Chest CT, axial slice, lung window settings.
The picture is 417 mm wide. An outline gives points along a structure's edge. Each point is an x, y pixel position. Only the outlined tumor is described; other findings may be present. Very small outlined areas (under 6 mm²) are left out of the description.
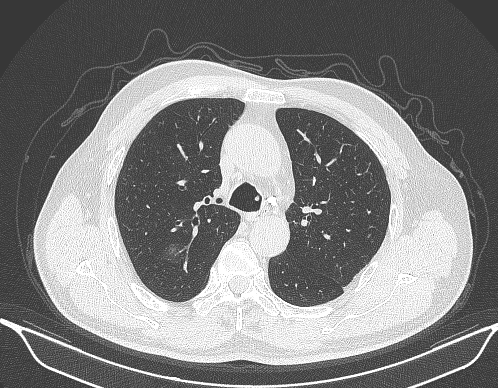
Findings: This slice shows a pure ground-glass nodule within the right lung, with aerated lung around it, posteriorly, about 19 by 15 mm. Its outline runs through (172, 244) (175, 245) (176, 247) (180, 248) (181, 250) (180, 252) (182, 255) (176, 256) (178, 257) (178, 264) (177, 264) (175, 259) (174, 263) (173, 261) (169, 260) (167, 258) (165, 252) (165, 246).
Summary: Suspicious for primary lung cancer.